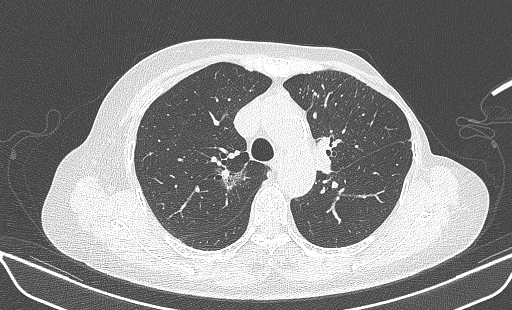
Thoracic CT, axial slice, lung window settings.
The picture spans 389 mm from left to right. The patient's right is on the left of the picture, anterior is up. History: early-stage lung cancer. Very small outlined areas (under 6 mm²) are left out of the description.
Findings: A lesion is seen in the right lung; it measures about 29 x 20 mm here.
Impression: In keeping with the known early-stage lung cancer.